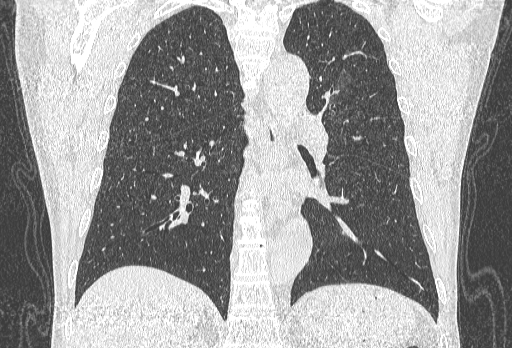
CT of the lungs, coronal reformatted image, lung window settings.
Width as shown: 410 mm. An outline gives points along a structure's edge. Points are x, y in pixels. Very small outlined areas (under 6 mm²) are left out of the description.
Description: The outlined tumor is cut in two separate parts on this plane. The tumor lies in the left lung, surrounded by aerated lung. Part 1 measures about 17 by 8 mm. Part 2 measures about 9 x 6 mm. Only the margin of the tumor lies in this plane. Part 1. Its edge follows 327,90 331,91 331,101 335,105 335,108 332,110 329,108 329,105 325,101 325,91. Part 2. Its edge follows 345,71 348,74 348,78 346,81 344,81 342,78 342,74.